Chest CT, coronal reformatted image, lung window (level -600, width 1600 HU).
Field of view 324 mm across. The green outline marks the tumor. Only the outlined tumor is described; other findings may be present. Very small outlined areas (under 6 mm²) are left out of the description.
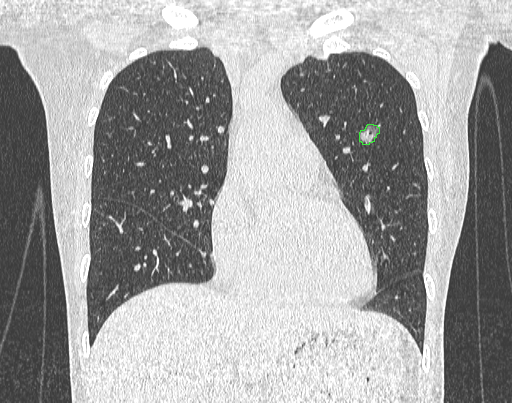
On this image: There is a nodule within the left lung, with aerated lung around it, measuring about 1.4 x 1.0 cm on this plane.
Summary: Suspicious for primary lung cancer.